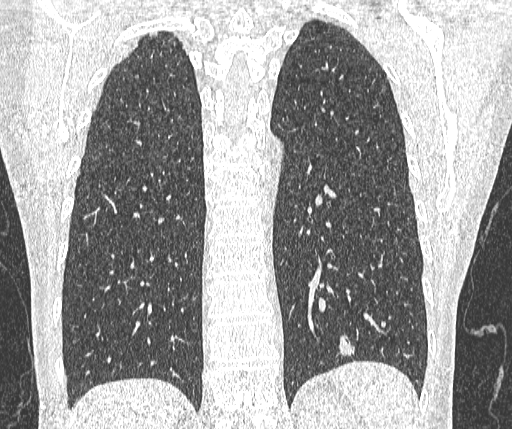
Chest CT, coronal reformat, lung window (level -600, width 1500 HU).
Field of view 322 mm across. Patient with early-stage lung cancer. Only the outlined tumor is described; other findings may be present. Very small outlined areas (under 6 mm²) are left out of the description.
Findings: There is a solid nodule in the lower left lung, surrounded by aerated lung, measuring about 18 by 14 mm on this plane.
IMPRESSION: This is the known early-stage lung cancer.